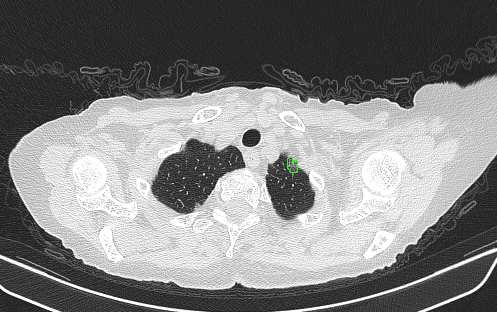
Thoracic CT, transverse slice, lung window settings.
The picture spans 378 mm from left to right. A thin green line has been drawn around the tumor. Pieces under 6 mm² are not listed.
FINDINGS: A nodule is seen in the upper left lung; it measures about 12 by 8 mm here.
IMPRESSION: Suspicious for primary lung cancer.